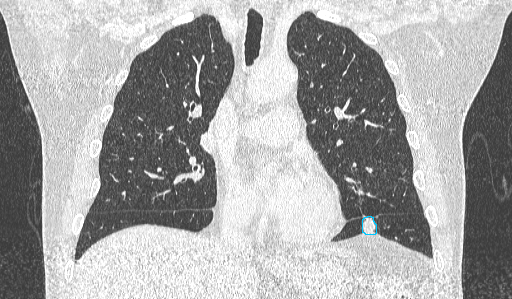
CT of the lungs, coronal reformat, lung window.
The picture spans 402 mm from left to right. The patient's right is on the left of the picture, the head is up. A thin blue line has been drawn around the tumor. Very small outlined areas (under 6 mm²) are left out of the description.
This plane shows a nodule in the lower left lung, about 14 x 12 mm. Primary lung cancer should be considered.